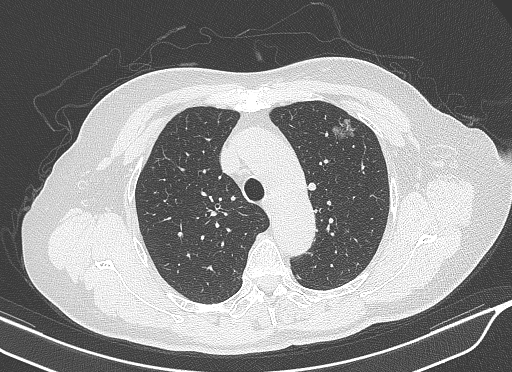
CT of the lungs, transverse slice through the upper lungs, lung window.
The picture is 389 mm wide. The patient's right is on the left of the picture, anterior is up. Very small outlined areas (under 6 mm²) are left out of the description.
- Findings: This slice shows a nodule within the upper left lung, with aerated lung around it, toward the front, about 20 x 17 mm.
- Impression: Primary lung cancer should be considered.